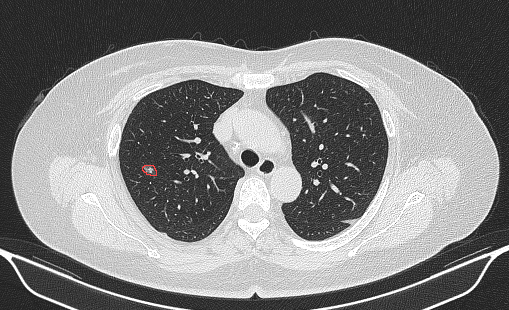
CT of the chest, axial image through the upper lungs, lung window.
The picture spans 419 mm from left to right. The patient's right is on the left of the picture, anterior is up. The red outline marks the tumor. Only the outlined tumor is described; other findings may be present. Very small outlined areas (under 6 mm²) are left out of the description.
On this image: This slice shows a nodule in the upper right lung, surrounded by aerated lung, about 12 x 8 mm.
Conclusion: Concerning for primary lung cancer.